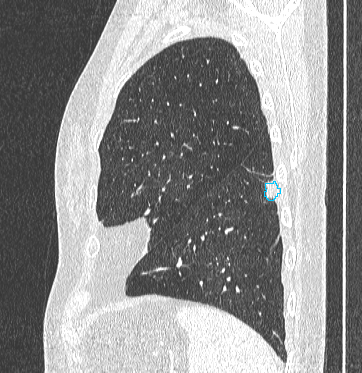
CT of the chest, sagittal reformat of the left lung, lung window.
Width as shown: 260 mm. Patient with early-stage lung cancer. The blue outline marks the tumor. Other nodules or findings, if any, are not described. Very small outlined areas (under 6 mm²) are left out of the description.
FINDINGS: A lesion is seen in the mid left lung, posteriorly; it measures about 14 by 11 mm here. This plane passes near the tumor's edge.